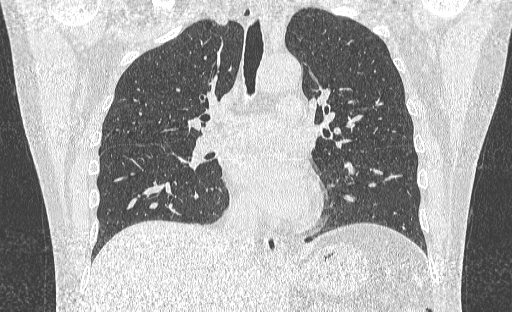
Chest CT, coronal reformatted image, lung window settings.
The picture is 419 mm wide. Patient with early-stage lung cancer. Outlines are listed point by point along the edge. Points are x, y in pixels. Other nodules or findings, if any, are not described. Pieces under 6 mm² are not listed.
Findings: There is a nodule within the right lung, with aerated lung around it, measuring about 12 x 8 mm on this plane. Outline: 213,77 217,77 218,83 216,87 210,88 208,87 208,82 212,81.
Summary: In keeping with the known early-stage lung cancer.